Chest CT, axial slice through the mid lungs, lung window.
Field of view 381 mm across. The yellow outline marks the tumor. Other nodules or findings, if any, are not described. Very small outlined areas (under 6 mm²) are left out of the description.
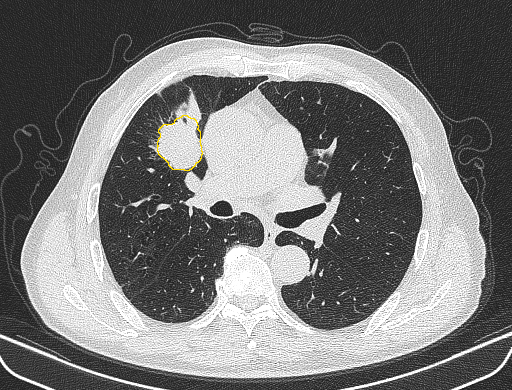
FINDINGS: A solid mass is seen within the mid right lung, toward the front; it measures about 4.1 x 3.5 cm here.
Conclusion: Concerning for primary lung cancer.